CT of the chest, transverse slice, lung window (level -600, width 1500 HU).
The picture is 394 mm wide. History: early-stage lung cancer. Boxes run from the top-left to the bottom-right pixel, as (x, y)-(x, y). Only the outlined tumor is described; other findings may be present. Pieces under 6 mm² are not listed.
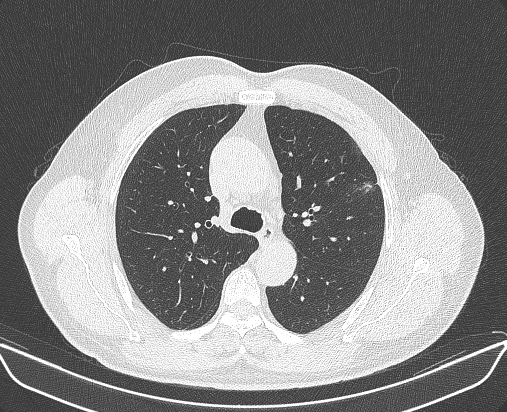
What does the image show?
A lesion is seen in the left lung, surrounded by aerated lung; it measures about 20 by 13 mm here. The tumor is larger on the slices below.
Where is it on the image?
Position: (351, 179)-(375, 194).